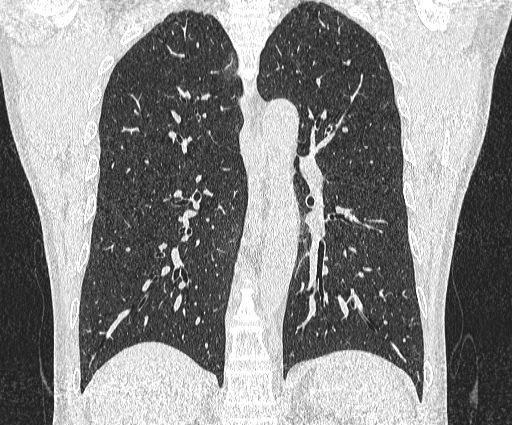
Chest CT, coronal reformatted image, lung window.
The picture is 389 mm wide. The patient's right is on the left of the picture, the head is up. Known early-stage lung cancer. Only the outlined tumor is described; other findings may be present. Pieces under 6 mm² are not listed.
Nodule in the upper right lung, about 25 x 13 mm in this plane. In keeping with the known early-stage lung cancer.